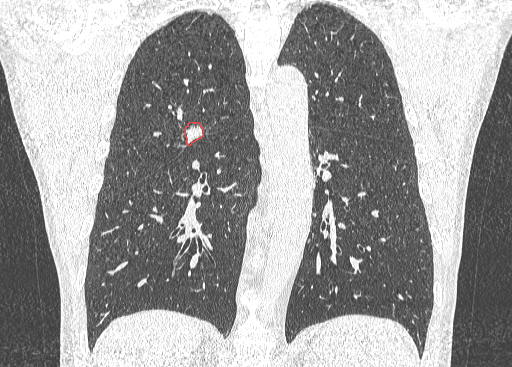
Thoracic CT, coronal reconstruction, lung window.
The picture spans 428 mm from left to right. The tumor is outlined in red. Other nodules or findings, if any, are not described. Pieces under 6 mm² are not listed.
This plane shows a solid nodule in the mid right lung, surrounded by aerated lung, about 20 by 15 mm. Primary lung cancer should be considered.